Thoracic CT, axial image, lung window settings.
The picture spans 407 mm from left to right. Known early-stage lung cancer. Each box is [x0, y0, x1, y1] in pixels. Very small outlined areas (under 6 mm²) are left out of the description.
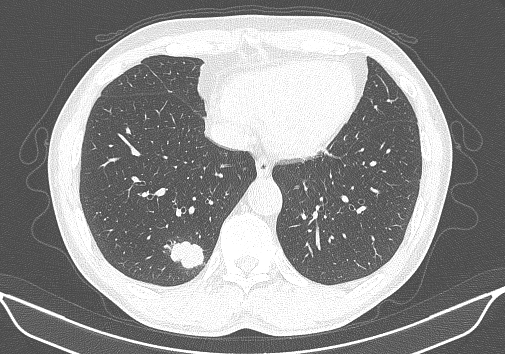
On this image: Solid mass in the lower right lung, surrounded by aerated lung, toward the back, about 30 x 22 mm in this plane. Position: [170, 241, 204, 268].
Conclusion: In keeping with the known early-stage lung cancer.